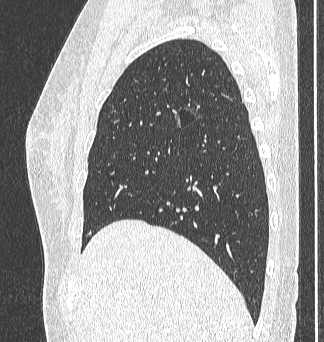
Chest CT, sagittal reformatted image through the right lung, lung window (level -600, width 1500 HU).
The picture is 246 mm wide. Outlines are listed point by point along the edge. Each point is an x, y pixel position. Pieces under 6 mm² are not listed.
- Findings: This plane shows a nodule in the right lung, surrounded by aerated lung, about 22 by 18 mm.
- Position: Its edge follows 184,103 189,103 190,105 193,105 195,110 198,112 198,117 195,117 193,120 184,120 183,127 176,127 176,112 178,110 179,105 183,105.
- Impression: Primary lung cancer should be considered.